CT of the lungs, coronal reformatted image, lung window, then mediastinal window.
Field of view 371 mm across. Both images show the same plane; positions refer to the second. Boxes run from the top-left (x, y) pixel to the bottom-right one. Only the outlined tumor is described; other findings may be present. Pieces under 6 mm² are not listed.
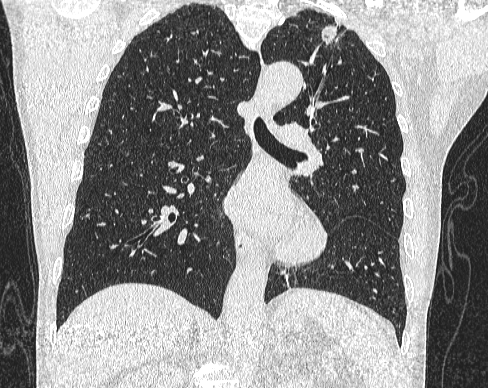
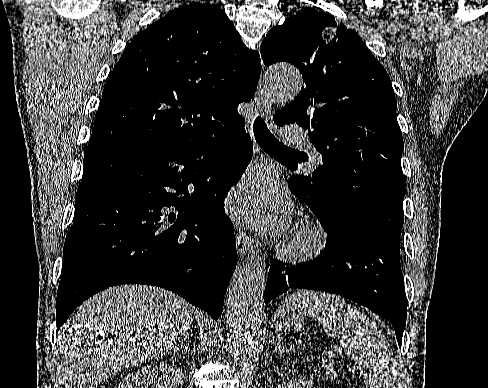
{"findings": "This plane shows a solid nodule within the upper left lung, with aerated lung around it, about 1.8 x 1.6 cm.", "position": "It lies within (320, 24) to (338, 45).", "impression": "Concerning for primary lung cancer."}